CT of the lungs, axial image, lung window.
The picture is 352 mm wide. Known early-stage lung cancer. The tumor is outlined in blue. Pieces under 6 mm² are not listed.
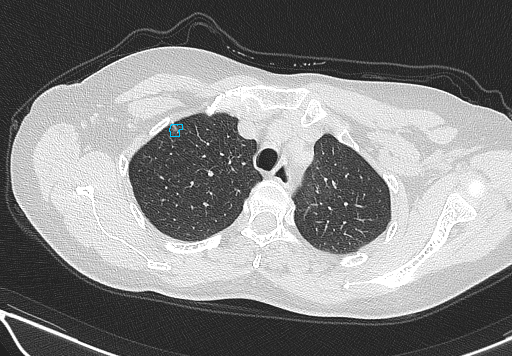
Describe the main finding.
This slice shows a nodule in the upper right lung, anteriorly, about 10 by 8 mm. This is the known early-stage lung cancer.